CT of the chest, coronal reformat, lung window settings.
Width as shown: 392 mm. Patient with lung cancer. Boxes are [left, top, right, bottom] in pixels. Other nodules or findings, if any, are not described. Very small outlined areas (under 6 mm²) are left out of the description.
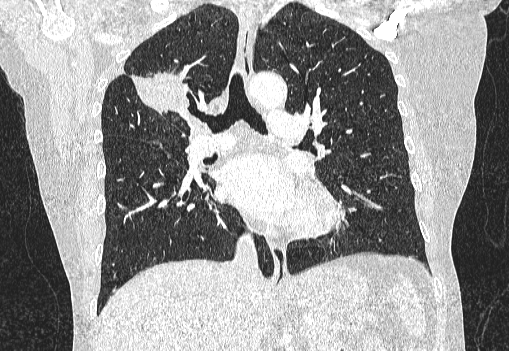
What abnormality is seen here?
Solid mass in the upper right lung, surrounded by aerated lung, about 4.7 x 3.5 cm in this plane. This is the known lung cancer.
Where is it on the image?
Its bounding box is [131, 71, 187, 112].